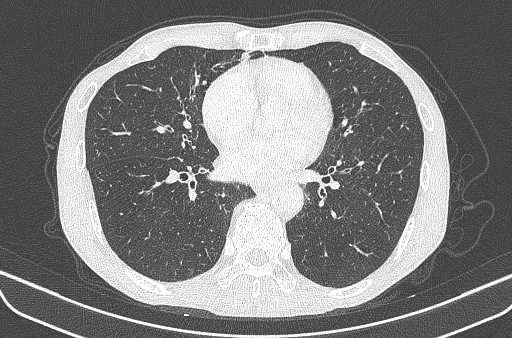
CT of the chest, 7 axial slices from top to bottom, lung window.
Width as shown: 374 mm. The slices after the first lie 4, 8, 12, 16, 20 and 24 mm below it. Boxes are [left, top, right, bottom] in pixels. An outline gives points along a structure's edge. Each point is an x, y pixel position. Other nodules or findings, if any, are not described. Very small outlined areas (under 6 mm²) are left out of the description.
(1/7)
A lesion is seen within the right lung, with aerated lung around it, toward the back; it measures about 9 by 5 mm here. This slice lies near the upper end of the tumor. Position: [157, 242, 167, 248].
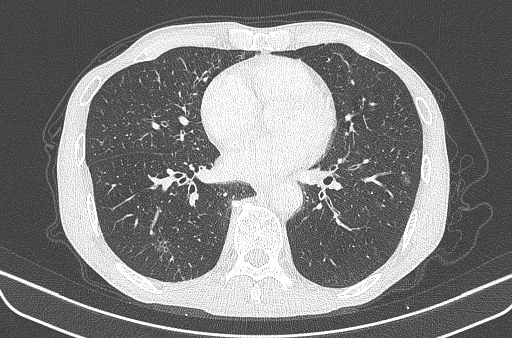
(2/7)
Lesion in the lower right lung, surrounded by aerated lung, posteriorly, about 15 by 14 mm in this plane. This slice lies near the upper end of the tumor. It lies within [153, 235, 171, 252].
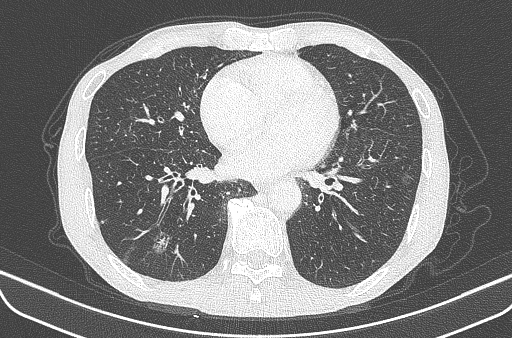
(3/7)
It measures about 1.7 x 1.4 cm on this slice. It lies within [153, 232, 171, 253].
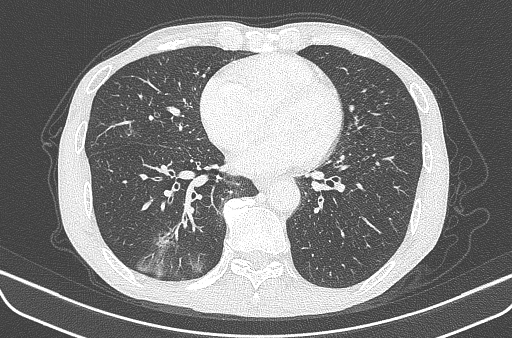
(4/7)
The mass measures about 37 x 19 mm here. Outline: 181,209 185,209 185,213 187,215 195,215 194,226 191,227 189,234 181,243 175,241 171,246 159,249 154,241 156,236 163,232 168,233 171,230 167,227 169,222 172,222 177,226 178,225 181,220.
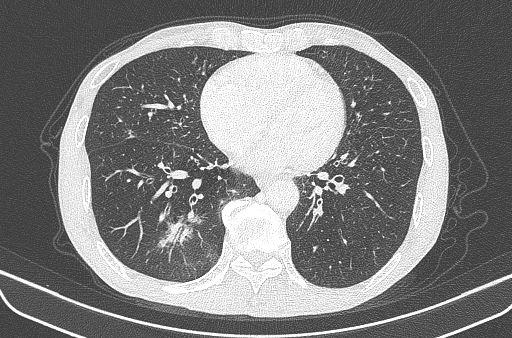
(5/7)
At this level it is about 38 x 23 mm. Its outline runs through 190,211 195,212 202,221 199,225 193,227 194,230 193,229 191,231 186,245 183,247 178,246 173,251 160,248 156,239 159,235 166,232 166,223 170,220 175,223 176,220 180,219 180,217 185,217.
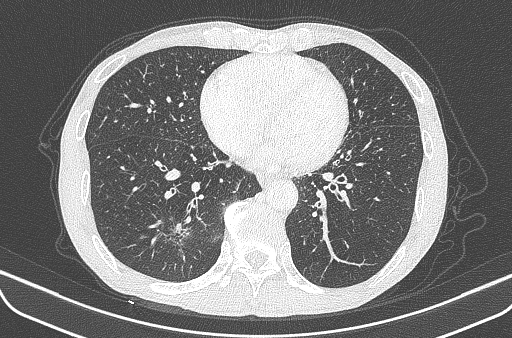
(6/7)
It measures about 34 by 15 mm on this slice. Outline: 191,215 194,218 198,217 200,222 198,224 194,223 188,229 190,232 182,240 183,242 176,241 172,247 169,244 163,245 165,237 170,245 180,237 170,232 171,227 178,225 185,217.
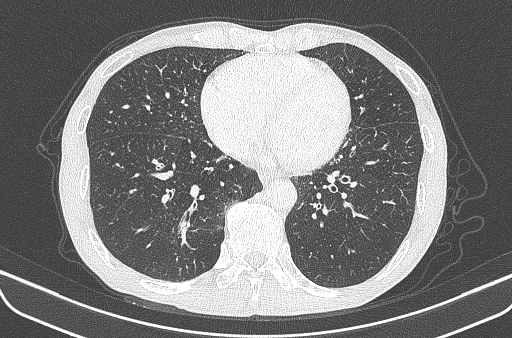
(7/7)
At this level it is about 13 x 10 mm. The tumor is larger on the slices above. It lies within [177, 220, 190, 234].
Summary: Mass measuring 38 by 23 mm on its widest slice and 30 mm from top to bottom, volume about 6.6 mL. Primary lung cancer should be considered.